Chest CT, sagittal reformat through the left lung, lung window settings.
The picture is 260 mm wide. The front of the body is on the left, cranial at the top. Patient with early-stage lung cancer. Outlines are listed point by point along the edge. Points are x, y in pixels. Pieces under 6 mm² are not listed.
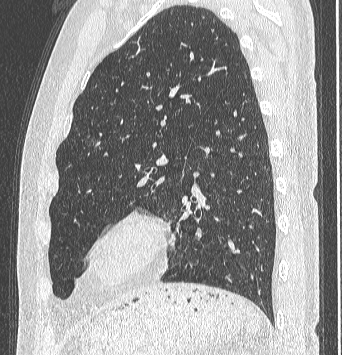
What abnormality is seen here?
This plane shows a nodule within the mid left lung, with aerated lung around it, toward the front, about 10 x 7 mm. This plane passes near the tumor's edge.
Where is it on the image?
Its outline runs through 87,138 90,138 93,142 94,141 96,142 96,145 94,148 93,146 90,146 89,144 87,144 86,142.